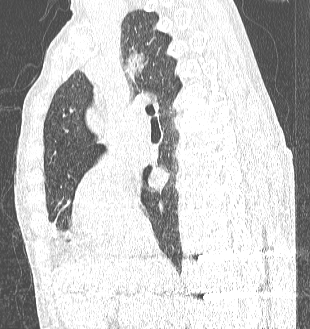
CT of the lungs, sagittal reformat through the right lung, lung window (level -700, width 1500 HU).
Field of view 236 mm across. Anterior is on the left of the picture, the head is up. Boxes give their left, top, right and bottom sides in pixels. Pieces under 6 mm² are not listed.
Nodule within the upper right lung, about 2.6 x 1.8 cm in this plane. Position: left=123, top=49, right=147, bottom=81. Concerning for primary lung cancer.